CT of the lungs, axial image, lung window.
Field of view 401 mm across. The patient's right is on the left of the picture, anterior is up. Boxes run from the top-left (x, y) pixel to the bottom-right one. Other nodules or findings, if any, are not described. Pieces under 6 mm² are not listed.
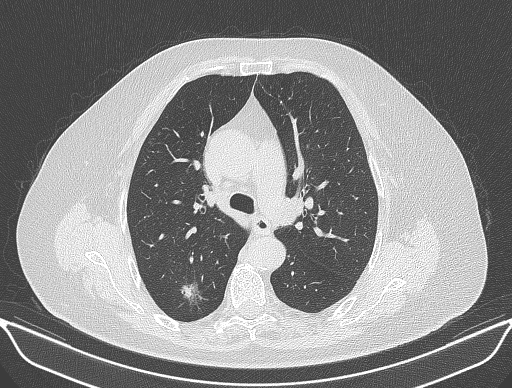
{"findings": "Nodule in the right lung, surrounded by aerated lung, toward the back, about 2.0 x 1.8 cm in this plane.", "position": "It lies within (180, 283) to (201, 304).", "impression": "Concerning for primary lung cancer."}